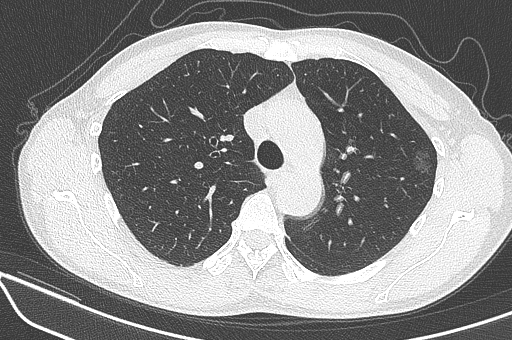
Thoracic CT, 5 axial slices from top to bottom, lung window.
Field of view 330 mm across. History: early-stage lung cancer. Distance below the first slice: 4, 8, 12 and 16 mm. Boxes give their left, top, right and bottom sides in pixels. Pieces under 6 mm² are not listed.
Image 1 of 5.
Nodule in the left lung, surrounded by aerated lung, about 1.5 x 1.2 cm in this plane. Location on the image: left=415, top=151, right=431, bottom=172.
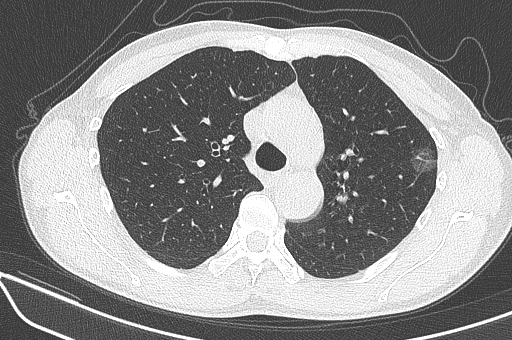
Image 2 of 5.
Nodule in the left lung, about 19 by 17 mm in this plane. It lies within left=412, top=145, right=434, bottom=172.
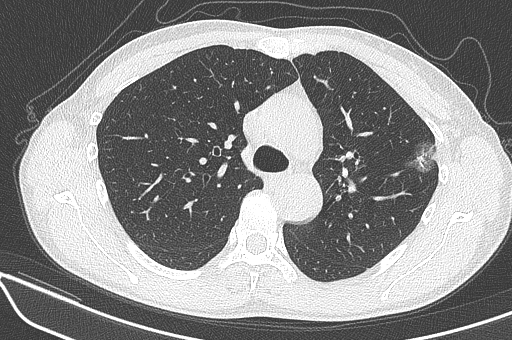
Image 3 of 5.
The nodule measures about 2.1 x 1.8 cm here. Location on the image: left=408, top=143, right=435, bottom=171.
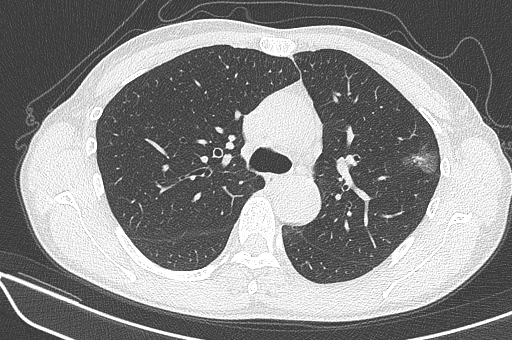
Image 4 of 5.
At this level it is about 25 x 20 mm. Position: left=402, top=145, right=439, bottom=174.
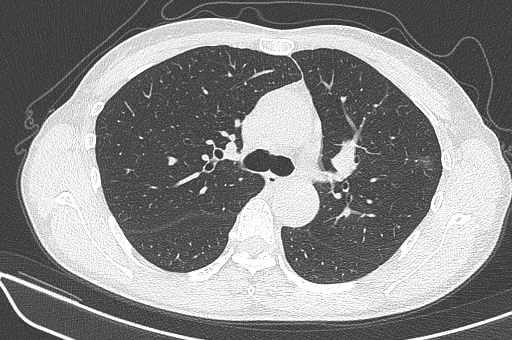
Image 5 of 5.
Nodule within the left lung, with aerated lung around it, about 1.3 x 1.0 cm in this plane. The tumor is larger on the slices above. It lies within left=415, top=155, right=432, bottom=168.
Summary: The nodule measures 25 by 20 mm at its widest and spans 21 mm craniocaudally. In keeping with the known early-stage lung cancer.